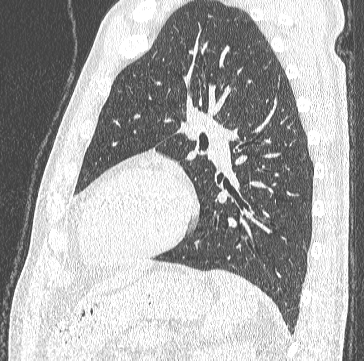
CT of the lungs, sagittal reformat of the left lung, lung window.
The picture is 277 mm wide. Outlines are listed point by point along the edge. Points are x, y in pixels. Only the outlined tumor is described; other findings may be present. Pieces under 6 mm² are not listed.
Nodule within the upper left lung, with aerated lung around it, about 11 by 8 mm in this plane. Outline: (199, 36) (204, 36) (205, 43) (204, 48) (198, 48) (197, 46) (197, 43) (199, 41). Concerning for primary lung cancer.